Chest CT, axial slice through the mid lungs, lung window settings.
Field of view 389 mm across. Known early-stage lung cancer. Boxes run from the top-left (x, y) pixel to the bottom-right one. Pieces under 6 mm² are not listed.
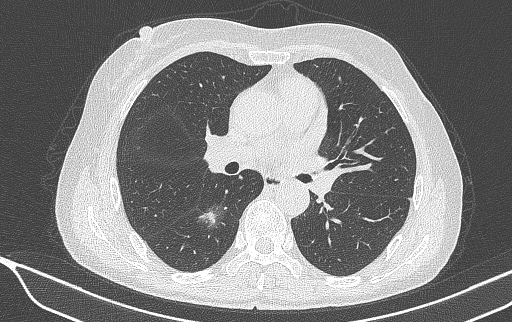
- Findings: This slice shows a nodule within the mid right lung, posteriorly, about 24 x 20 mm.
- Position: (198, 202) to (223, 230).
- Impression: In keeping with the known early-stage lung cancer.